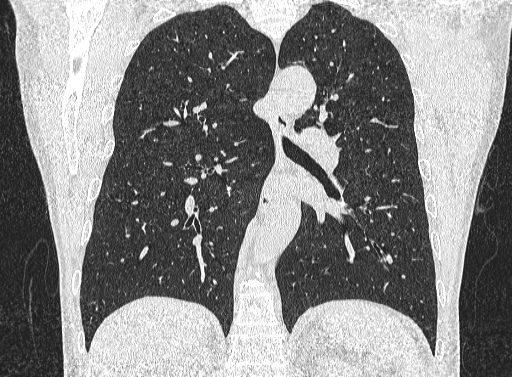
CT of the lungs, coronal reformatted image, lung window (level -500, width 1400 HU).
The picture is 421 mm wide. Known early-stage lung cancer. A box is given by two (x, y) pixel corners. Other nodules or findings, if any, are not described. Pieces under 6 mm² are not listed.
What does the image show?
This plane shows a nodule in the upper left lung, surrounded by aerated lung, about 20 by 16 mm. In keeping with the known early-stage lung cancer.
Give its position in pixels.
It lies within (343, 71)-(364, 90).